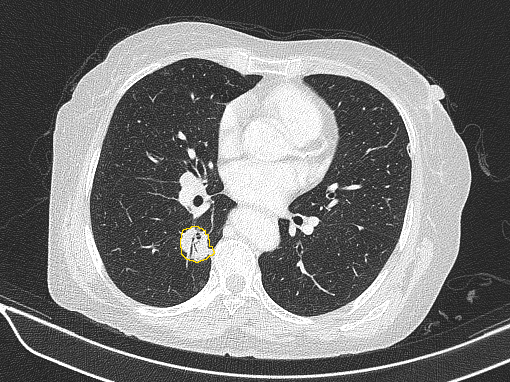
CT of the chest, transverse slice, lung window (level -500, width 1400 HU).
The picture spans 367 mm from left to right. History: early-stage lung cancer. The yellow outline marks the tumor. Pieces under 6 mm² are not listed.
Solid nodule in the mid right lung, posteriorly, about 27 x 24 mm in this plane. In keeping with the known early-stage lung cancer.